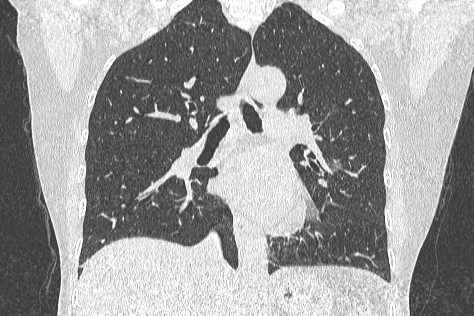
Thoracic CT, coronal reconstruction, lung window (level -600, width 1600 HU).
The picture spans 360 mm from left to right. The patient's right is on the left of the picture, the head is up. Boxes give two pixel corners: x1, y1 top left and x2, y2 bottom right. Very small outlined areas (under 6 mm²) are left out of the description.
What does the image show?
A nodule is seen within the left lung; it measures about 11 x 8 mm here. Only the margin of the tumor lies in this plane.
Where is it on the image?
Location on the image: x1=330 y1=161 x2=342 y2=169.